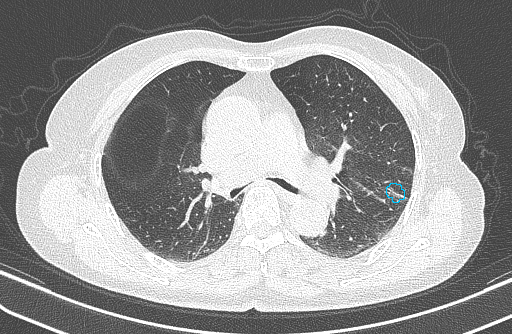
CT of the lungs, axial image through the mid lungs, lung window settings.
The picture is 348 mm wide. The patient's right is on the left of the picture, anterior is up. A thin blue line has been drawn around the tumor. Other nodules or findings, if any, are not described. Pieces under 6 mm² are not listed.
{"findings": "There is a nodule in the mid left lung, surrounded by aerated lung, measuring about 13 by 12 mm on this slice. This slice lies near the upper end of the tumor."}